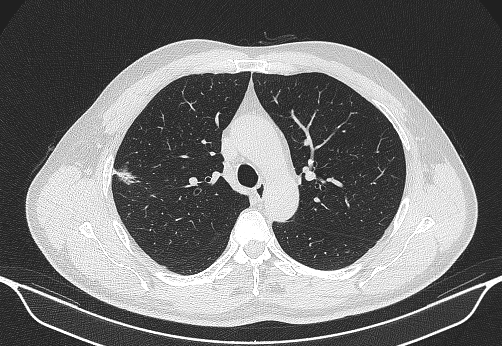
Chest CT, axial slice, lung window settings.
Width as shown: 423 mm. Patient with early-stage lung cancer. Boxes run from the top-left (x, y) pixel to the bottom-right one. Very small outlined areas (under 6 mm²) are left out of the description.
{"findings": "There is a solid nodule in the right lung, surrounded by aerated lung, measuring about 19 by 13 mm on this slice.", "position": "It lies within (118, 170) to (139, 185).", "impression": "In keeping with the known early-stage lung cancer."}